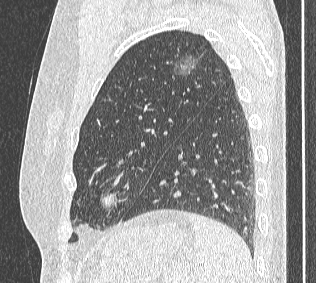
CT of the lungs, sagittal reconstruction through the left lung, lung window.
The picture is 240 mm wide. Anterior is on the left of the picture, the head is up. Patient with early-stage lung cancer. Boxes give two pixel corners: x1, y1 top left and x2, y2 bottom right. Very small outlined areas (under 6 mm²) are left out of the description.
- Findings: Nodule within the upper left lung, with aerated lung around it, about 22 x 18 mm in this plane.
- Position: It lies within x1=174 y1=55 x2=197 y2=79.
- Impression: In keeping with the known early-stage lung cancer.